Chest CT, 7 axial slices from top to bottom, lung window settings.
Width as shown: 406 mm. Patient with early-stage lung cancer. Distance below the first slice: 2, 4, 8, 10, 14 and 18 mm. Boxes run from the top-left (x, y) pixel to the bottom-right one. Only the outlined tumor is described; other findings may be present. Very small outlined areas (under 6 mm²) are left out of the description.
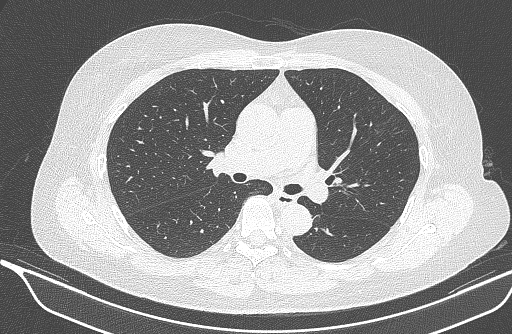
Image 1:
This slice shows a lesion within the mid left lung, with aerated lung around it, about 10 by 8 mm. This slice lies near the upper end of the tumor. Position: (373, 128) to (383, 138).
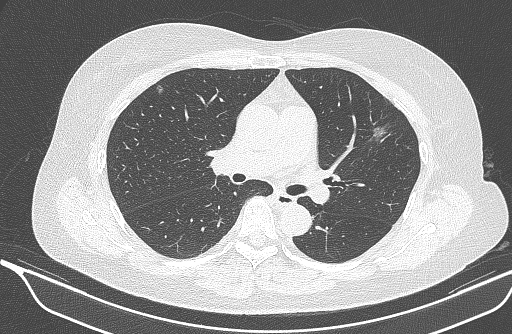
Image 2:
The outlined tumor is cut in two separate parts on this slice. The tumor lies in the mid left lung, surrounded by aerated lung. Part 1 measures about 15 x 11 mm. Part 2 measures about 4 x 3 mm. This slice lies near the upper end of the tumor. Part 1. Position: (372, 127) to (386, 141). Part 2. Location on the image: (370, 140) to (372, 143).
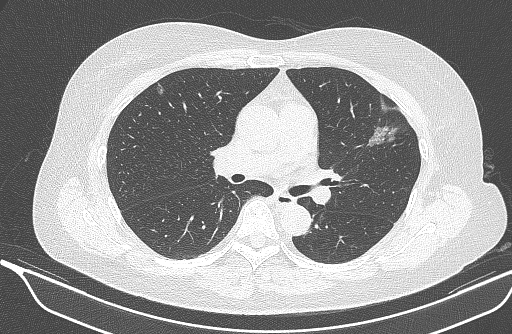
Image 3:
A lesion is seen within the mid left lung, with aerated lung around it; it measures about 27 by 18 mm here. Location on the image: (368, 125) to (397, 146).
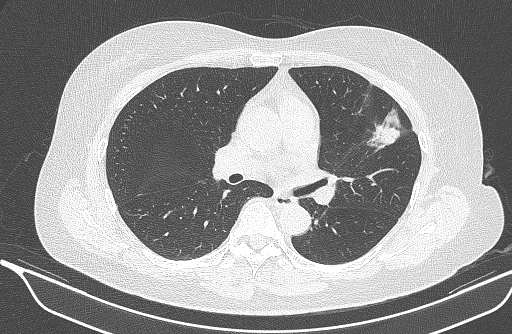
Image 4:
At this level it is about 3.2 x 2.3 cm. Position: (368, 116) to (400, 148).
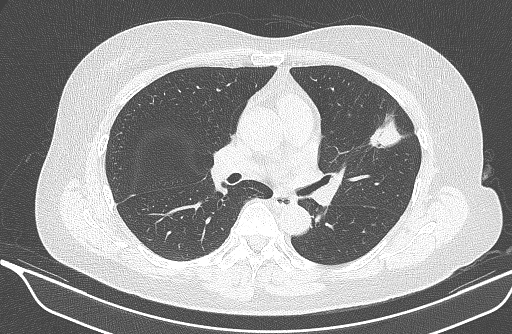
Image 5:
It measures about 31 by 24 mm on this slice. Location on the image: (369, 116) to (401, 148).
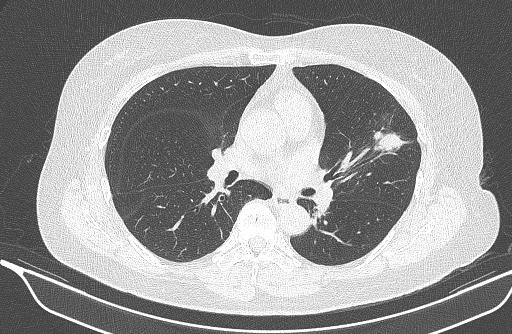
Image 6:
The solid lesion measures about 28 x 21 mm here. It lies within (371, 128) to (404, 152).
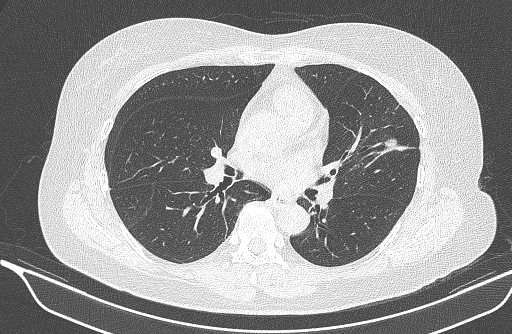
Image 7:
It measures about 19 by 11 mm on this slice. The tumor is larger on the slices above. Position: (380, 137) to (402, 152).
Summary: Solid mass measuring 3.1 x 2.4 cm on its widest slice and 20 mm from top to bottom, volume about 5.5 mL. In keeping with the known early-stage lung cancer.